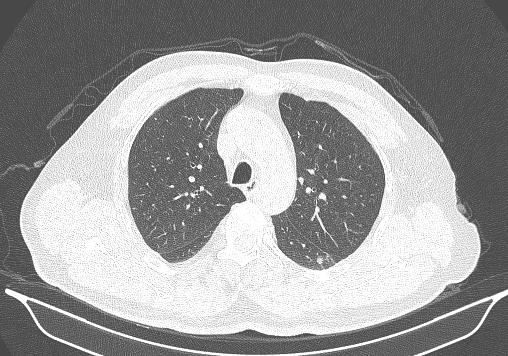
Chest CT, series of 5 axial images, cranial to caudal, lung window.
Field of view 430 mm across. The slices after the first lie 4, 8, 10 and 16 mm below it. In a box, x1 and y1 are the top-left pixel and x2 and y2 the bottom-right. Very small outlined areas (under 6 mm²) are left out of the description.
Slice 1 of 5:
A nodule is seen in the left lung, surrounded by aerated lung, toward the back; it measures about 10 by 8 mm here. The tumor is larger on the slices below. It lies within x1=316 y1=254 x2=325 y2=264.
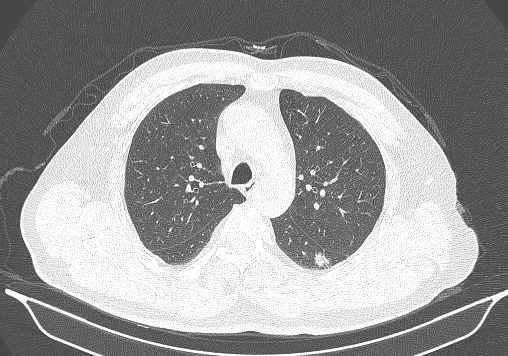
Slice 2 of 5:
There is a solid nodule in the left lung, toward the back, measuring about 1.7 x 1.1 cm on this slice.
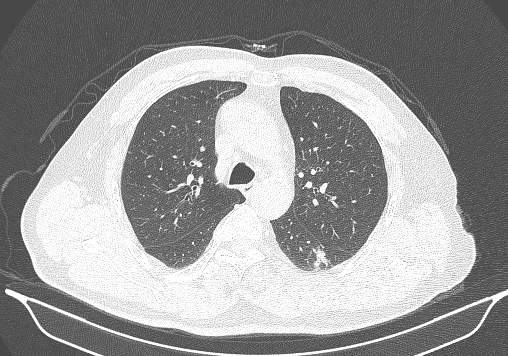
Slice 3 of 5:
The solid nodule measures about 21 x 12 mm here.
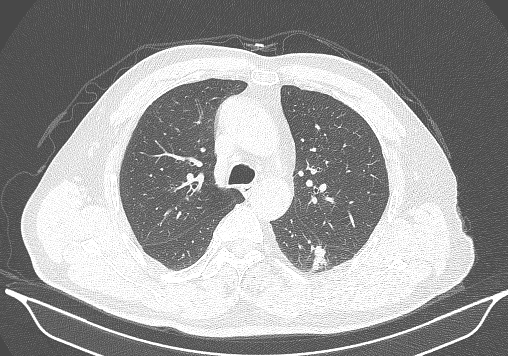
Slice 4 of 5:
It measures about 22 x 15 mm on this slice.
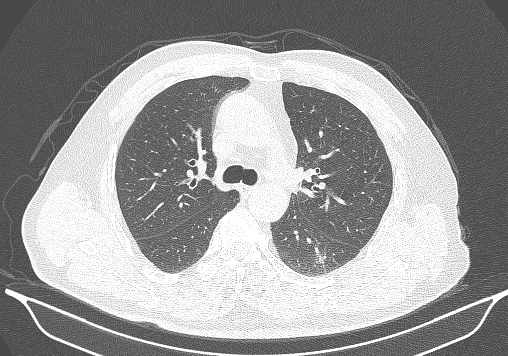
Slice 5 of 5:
Nodule in the mid left lung, surrounded by aerated lung, posteriorly, about 15 x 9 mm in this plane. Its bounding box is x1=316 y1=248 x2=324 y2=264.
IMPRESSION: Solid nodule measuring 22 x 15 mm on its widest slice and 20 mm from top to bottom, volume about 2.4 mL. Concerning for primary lung cancer.